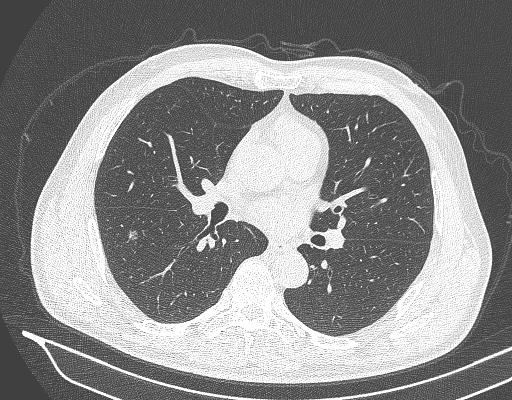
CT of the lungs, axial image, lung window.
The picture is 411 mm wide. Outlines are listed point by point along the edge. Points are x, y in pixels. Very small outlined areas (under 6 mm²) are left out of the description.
Nodule within the mid right lung, with aerated lung around it, about 14 x 9 mm in this plane. Outline: (129, 231) (131, 232) (135, 231) (137, 233) (137, 237) (130, 242) (127, 241) (124, 242) (128, 236) (127, 233). Concerning for primary lung cancer.